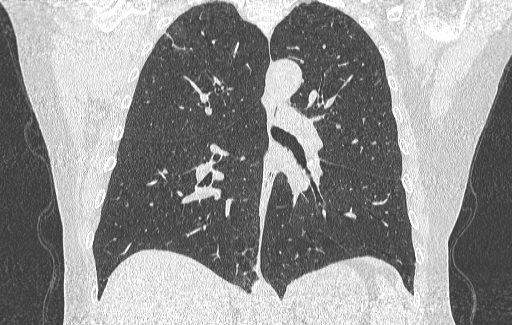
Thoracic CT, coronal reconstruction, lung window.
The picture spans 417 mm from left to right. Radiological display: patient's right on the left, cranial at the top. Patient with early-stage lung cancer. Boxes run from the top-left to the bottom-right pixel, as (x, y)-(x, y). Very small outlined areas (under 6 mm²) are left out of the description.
On this image: The outlined tumor is cut in two separate parts on this plane. The tumor lies in the upper right lung, surrounded by aerated lung. Part 1 measures about 18 x 18 mm. Part 2 measures about 7 x 6 mm. Part 1. Position: (172, 33)-(191, 52). Part 2. Its bounding box is (166, 33)-(173, 38).
Impression: In keeping with the known early-stage lung cancer.